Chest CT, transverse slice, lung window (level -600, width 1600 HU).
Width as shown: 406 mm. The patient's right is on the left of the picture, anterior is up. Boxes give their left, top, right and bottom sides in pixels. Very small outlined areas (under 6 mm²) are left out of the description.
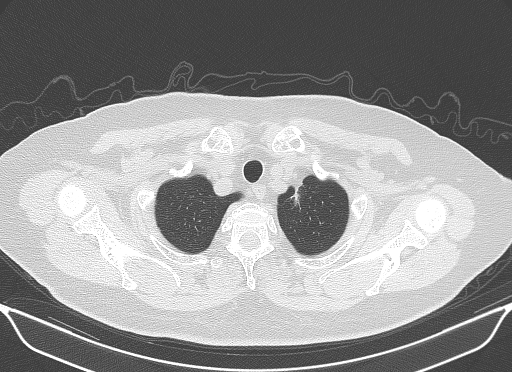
There is a lesion in the upper left lung, surrounded by aerated lung, measuring about 1.3 x 1.2 cm on this slice. The tumor is larger on the slices below. It lies within left=291, top=192, right=304, bottom=206.